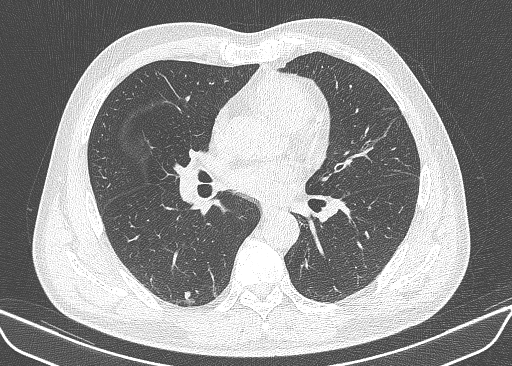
Chest CT, series of 7 axial images, cranial to caudal, lung window (level -650, width 1500 HU).
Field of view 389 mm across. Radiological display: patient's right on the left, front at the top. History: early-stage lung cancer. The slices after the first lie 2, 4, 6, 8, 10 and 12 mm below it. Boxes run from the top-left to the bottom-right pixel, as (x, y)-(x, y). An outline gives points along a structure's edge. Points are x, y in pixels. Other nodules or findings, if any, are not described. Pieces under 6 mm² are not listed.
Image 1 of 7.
A nodule is seen in the right lung, surrounded by aerated lung; it measures about 9 by 6 mm here. This slice lies near the upper end of the tumor. Position: (146, 142)-(155, 149).
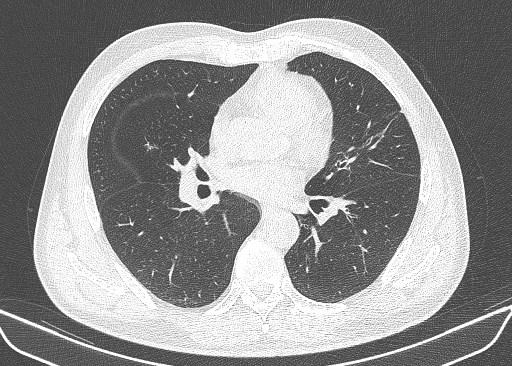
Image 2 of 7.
It measures about 14 x 9 mm on this slice. Its outline runs through (145, 137) (150, 144) (155, 144) (157, 146) (157, 149) (153, 149) (152, 151) (146, 151) (145, 149) (146, 143) (144, 139).
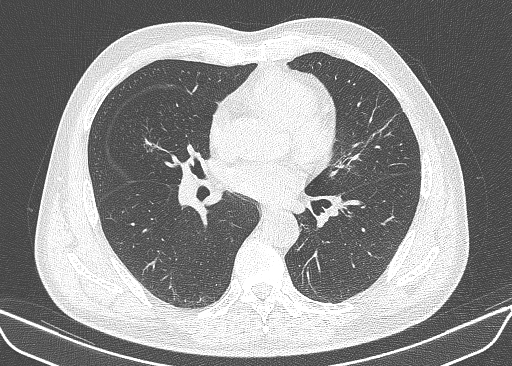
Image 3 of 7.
At this level it is about 1.4 x 1.0 cm. It lies within (143, 137)-(157, 151).
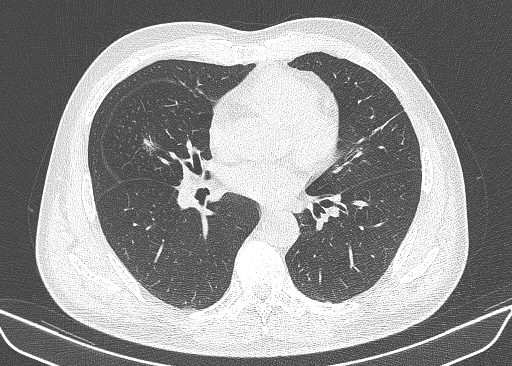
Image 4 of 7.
The nodule measures about 1.4 x 1.3 cm here. Its bounding box is (141, 136)-(158, 152).
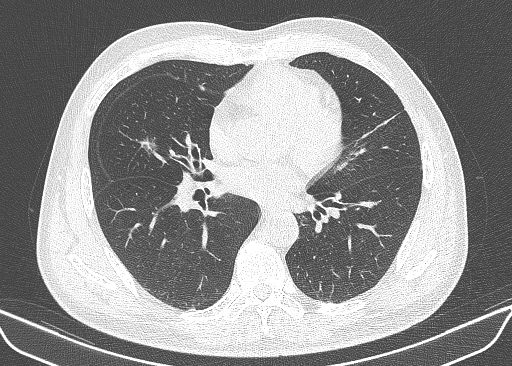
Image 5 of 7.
The nodule measures about 1.5 x 1.4 cm here. It lies within (139, 137)-(157, 155).
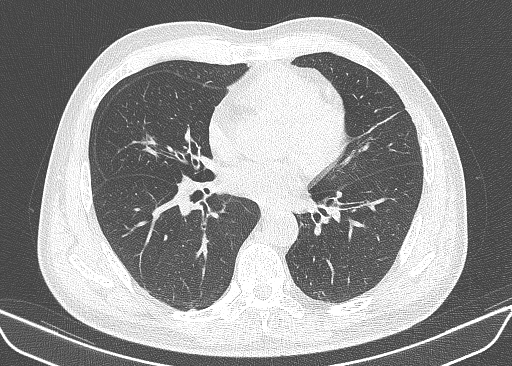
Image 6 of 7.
Nodule within the lower right lung, with aerated lung around it, about 1.7 x 1.4 cm in this plane.
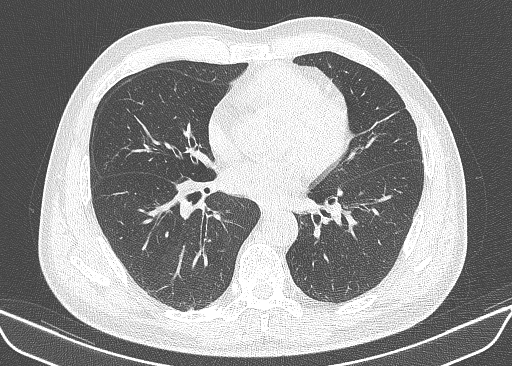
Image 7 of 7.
Three separate areas of tumor are outlined on this slice. The tumor lies within the lower right lung, with aerated lung around it. Part 1 measures about 13 x 7 mm. Part 2 measures about 7 by 5 mm. Part 3 measures about 5 by 4 mm. Part 1. It lies within (142, 143)-(155, 153). Part 2. Its outline runs through (150, 135) (155, 140) (151, 143) (150, 142) (151, 140) (149, 137). Part 3. Its bounding box is (141, 136)-(145, 141).
Impression: Nodule measuring 17 x 14 mm on its widest slice and 17 mm from top to bottom, volume about 1.2 mL. In keeping with the known early-stage lung cancer.